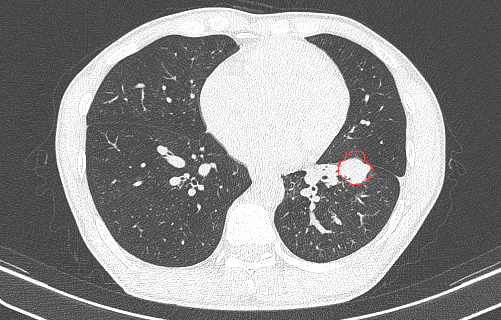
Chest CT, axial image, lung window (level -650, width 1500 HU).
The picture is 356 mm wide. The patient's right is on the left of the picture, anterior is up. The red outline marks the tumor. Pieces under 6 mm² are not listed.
{"findings": "There is a solid lesion within the left lung, with aerated lung around it, measuring about 2.4 x 2.4 cm on this slice.", "impression": "Primary lung cancer should be considered."}